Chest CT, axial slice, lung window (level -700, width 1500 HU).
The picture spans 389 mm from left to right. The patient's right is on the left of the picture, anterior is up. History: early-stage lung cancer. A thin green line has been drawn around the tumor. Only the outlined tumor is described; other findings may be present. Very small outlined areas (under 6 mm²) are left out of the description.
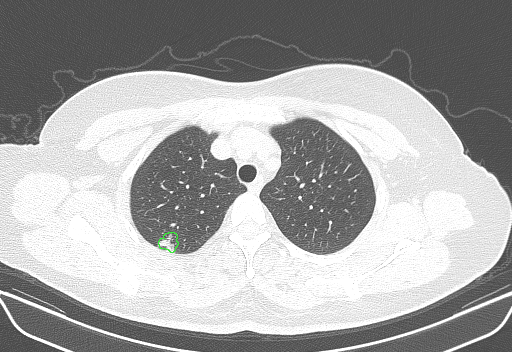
Findings: A nodule is seen in the upper right lung, posteriorly; it measures about 1.5 x 1.4 cm here.
Conclusion: In keeping with the known early-stage lung cancer.